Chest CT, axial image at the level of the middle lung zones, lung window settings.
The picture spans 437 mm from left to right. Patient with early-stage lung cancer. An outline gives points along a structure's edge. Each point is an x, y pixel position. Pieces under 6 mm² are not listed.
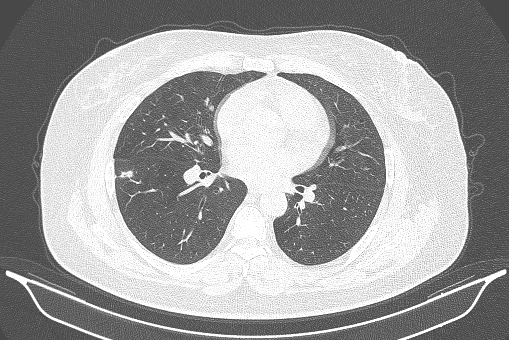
Nodule in the mid right lung, surrounded by aerated lung, about 13 by 9 mm in this plane. Outline: 122,171 127,172 131,171 133,174 128,179 125,180 126,178 125,177 120,178 119,176. This is the known early-stage lung cancer.